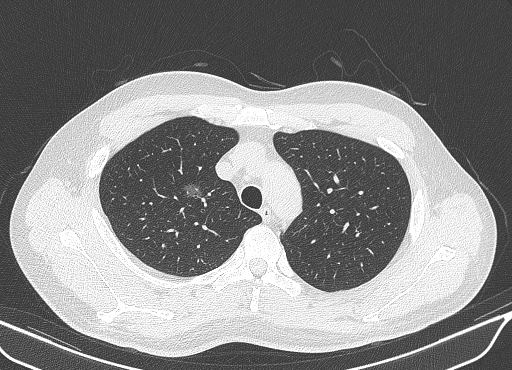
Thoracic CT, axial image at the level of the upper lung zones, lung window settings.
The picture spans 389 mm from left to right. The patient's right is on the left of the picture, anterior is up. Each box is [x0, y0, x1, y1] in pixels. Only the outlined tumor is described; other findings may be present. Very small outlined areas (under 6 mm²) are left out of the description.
{"findings": "This slice shows a pure ground-glass nodule within the upper right lung, with aerated lung around it, about 14 by 11 mm.", "position": "[185, 184, 201, 197].", "impression": "Concerning for primary lung cancer."}